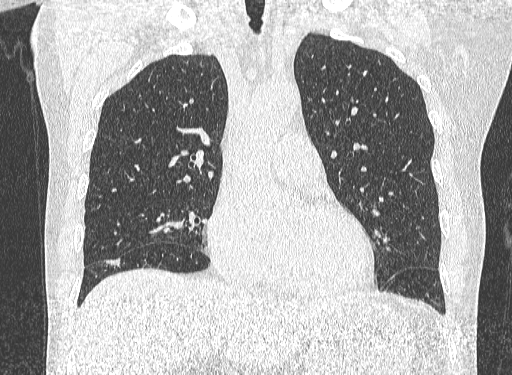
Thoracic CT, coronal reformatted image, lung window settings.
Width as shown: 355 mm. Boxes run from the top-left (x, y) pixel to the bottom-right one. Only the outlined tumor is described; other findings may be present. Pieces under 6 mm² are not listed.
Description: This plane shows a nodule in the lower right lung, surrounded by aerated lung, about 10 x 7 mm. This plane passes near the tumor's edge. Location on the image: (107, 258) to (120, 266).